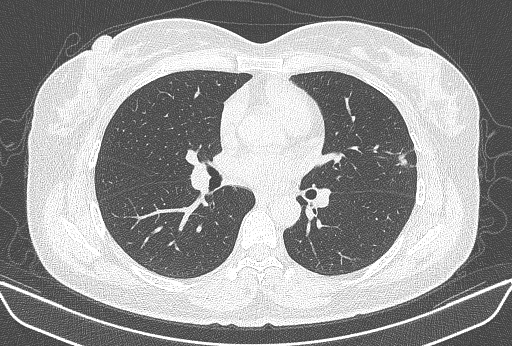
Chest CT, series of 4 axial images, cranial to caudal, lung window.
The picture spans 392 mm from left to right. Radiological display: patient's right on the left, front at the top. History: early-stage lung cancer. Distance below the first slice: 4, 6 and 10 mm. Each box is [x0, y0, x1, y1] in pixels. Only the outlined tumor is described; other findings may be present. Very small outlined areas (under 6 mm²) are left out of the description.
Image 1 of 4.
There is a nodule within the mid left lung, with aerated lung around it, measuring about 8 x 6 mm on this slice. This slice lies near the upper end of the tumor. It lies within [398, 155, 407, 163].
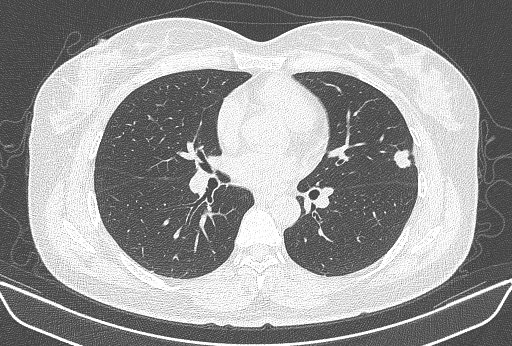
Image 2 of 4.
At this level it is about 16 x 12 mm. It lies within [395, 148, 410, 167].
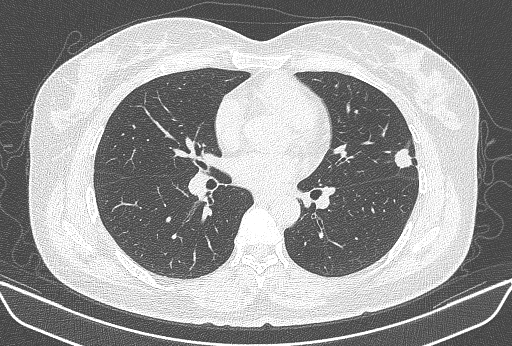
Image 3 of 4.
The solid nodule measures about 1.6 x 1.4 cm here. Position: [394, 148, 411, 168].
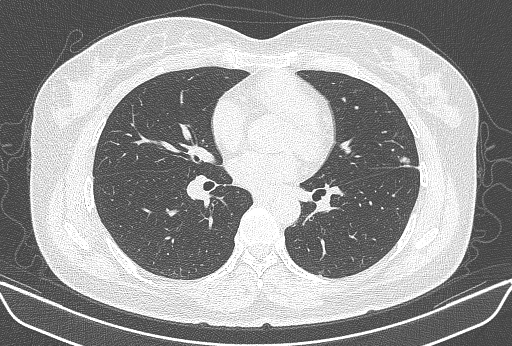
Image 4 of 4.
At this level it is about 10 by 10 mm. It lies within [398, 155, 410, 167].
Summary: Solid nodule measuring 1.6 x 1.4 cm on its widest slice and 14 mm from top to bottom, volume about 1.2 mL. In keeping with the known early-stage lung cancer.